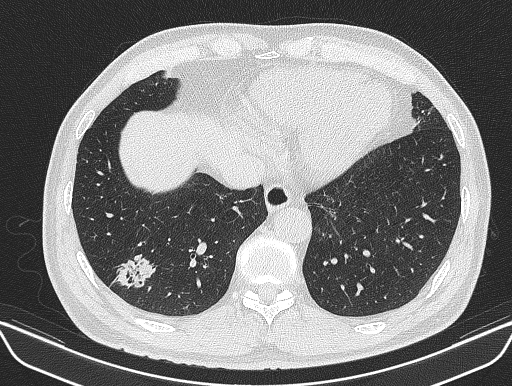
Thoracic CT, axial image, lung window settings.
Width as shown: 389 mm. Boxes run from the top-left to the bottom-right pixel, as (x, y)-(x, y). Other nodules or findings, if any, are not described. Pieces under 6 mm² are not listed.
Description: Solid mass in the lower right lung, surrounded by aerated lung, posteriorly, about 33 by 26 mm in this plane. Its bounding box is (113, 254)-(155, 287).
Conclusion: Suspicious for primary lung cancer.